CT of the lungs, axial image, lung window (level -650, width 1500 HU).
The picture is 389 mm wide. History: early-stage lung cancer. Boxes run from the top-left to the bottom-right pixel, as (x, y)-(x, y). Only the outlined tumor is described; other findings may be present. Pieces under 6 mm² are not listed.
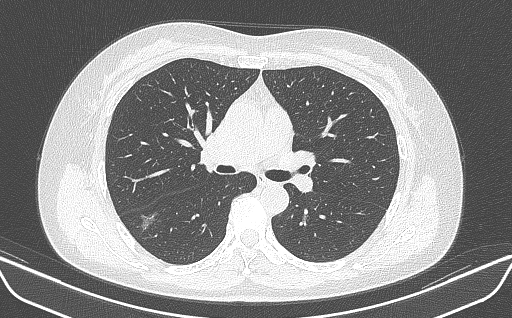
- Findings: A nodule is seen within the mid right lung, with aerated lung around it, posteriorly; it measures about 13 by 10 mm here.
- Position: It lies within (142, 215)-(155, 230).
- Impression: In keeping with the known early-stage lung cancer.